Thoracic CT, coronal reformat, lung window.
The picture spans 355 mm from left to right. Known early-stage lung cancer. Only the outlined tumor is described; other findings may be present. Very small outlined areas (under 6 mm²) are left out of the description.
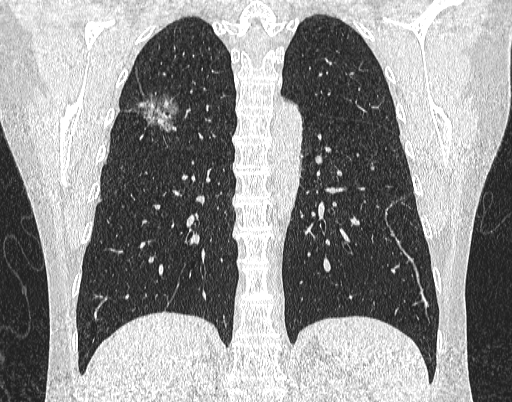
A lesion is seen within the right lung, with aerated lung around it; it measures about 2.9 x 2.8 cm here. This is the known early-stage lung cancer.